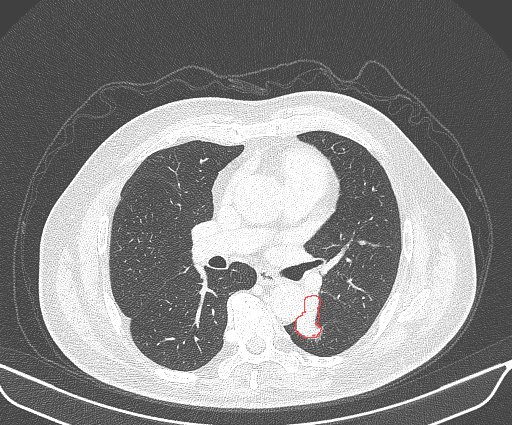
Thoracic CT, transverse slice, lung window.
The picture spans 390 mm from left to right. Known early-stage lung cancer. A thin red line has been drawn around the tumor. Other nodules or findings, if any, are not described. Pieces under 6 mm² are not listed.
Description: A solid mass is seen within the mid left lung, toward the back; it measures about 3.2 x 2.0 cm here.
IMPRESSION: This is the known early-stage lung cancer.